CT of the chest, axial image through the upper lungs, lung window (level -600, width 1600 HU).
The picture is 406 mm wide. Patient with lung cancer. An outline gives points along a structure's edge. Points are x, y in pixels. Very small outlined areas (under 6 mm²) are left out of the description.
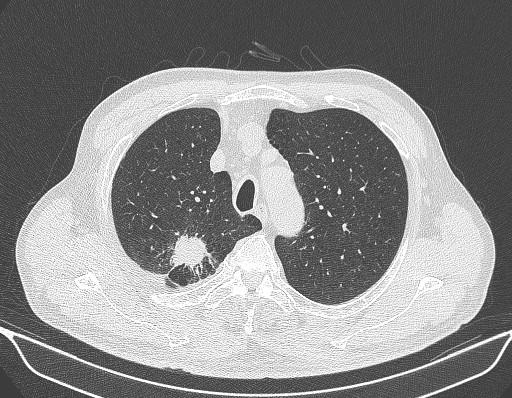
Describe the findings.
A mass is seen in the upper right lung, surrounded by aerated lung, toward the back; it measures about 31 by 30 mm here. The tumor is larger on the slices below.
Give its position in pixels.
Its edge follows (180, 236) (185, 236) (189, 240) (190, 245) (192, 244) (191, 237) (198, 237) (200, 243) (204, 246) (203, 252) (205, 255) (201, 260) (203, 263) (202, 266) (198, 266) (197, 264) (192, 270) (190, 265) (177, 265) (169, 262) (174, 251) (174, 247) (183, 246) (179, 242).